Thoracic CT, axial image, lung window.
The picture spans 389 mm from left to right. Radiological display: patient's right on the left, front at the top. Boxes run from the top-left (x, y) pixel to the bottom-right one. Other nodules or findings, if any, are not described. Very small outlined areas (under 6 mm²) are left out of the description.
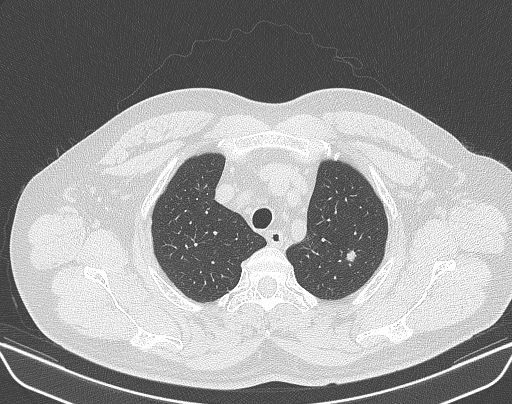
Findings: Nodule within the upper left lung, with aerated lung around it, about 10 x 7 mm in this plane. Location on the image: (346, 251) to (355, 263).
Summary: Concerning for primary lung cancer.